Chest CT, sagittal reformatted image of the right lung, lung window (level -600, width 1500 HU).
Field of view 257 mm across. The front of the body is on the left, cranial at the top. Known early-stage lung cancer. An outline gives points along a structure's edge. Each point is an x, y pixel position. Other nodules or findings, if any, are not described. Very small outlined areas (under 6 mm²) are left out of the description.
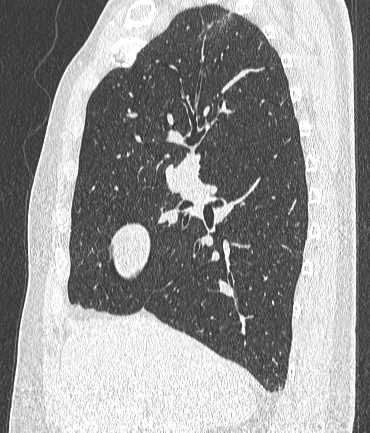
{"findings": "There is a nodule in the upper right lung, surrounded by aerated lung, measuring about 28 x 17 mm on this plane.", "position": "Its outline runs through (224, 14) (229, 15) (226, 19) (229, 28) (222, 28) (221, 31) (219, 31) (219, 29) (217, 28) (213, 39) (209, 39) (205, 42) (200, 41) (199, 36) (204, 33) (203, 20) (209, 20) (210, 23) (212, 17) (217, 17) (219, 19).", "impression": "In keeping with the known early-stage lung cancer."}